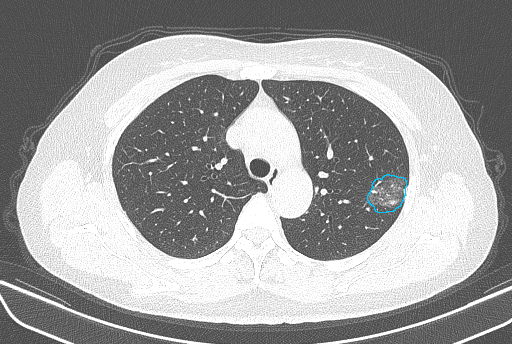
Chest CT, axial image, lung window (level -700, width 1500 HU).
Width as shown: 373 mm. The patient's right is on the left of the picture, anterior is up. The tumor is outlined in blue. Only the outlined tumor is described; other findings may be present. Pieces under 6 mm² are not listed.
Mass within the upper left lung, about 31 by 26 mm in this plane. Primary lung cancer should be considered.